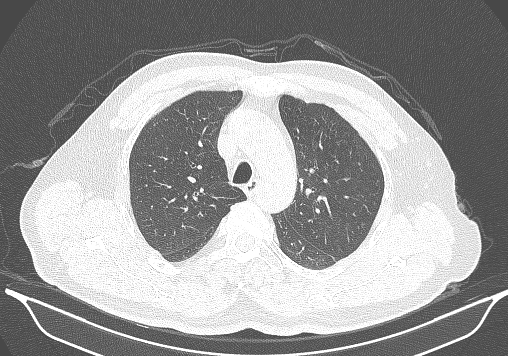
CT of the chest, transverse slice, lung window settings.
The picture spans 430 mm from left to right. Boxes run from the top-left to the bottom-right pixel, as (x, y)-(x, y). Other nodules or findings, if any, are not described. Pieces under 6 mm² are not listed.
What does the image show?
There is a nodule in the left lung, surrounded by aerated lung, toward the back, measuring about 4 by 3 mm on this slice. The tumor is larger on the slices below.
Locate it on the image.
Its bounding box is (319, 257)-(321, 260).